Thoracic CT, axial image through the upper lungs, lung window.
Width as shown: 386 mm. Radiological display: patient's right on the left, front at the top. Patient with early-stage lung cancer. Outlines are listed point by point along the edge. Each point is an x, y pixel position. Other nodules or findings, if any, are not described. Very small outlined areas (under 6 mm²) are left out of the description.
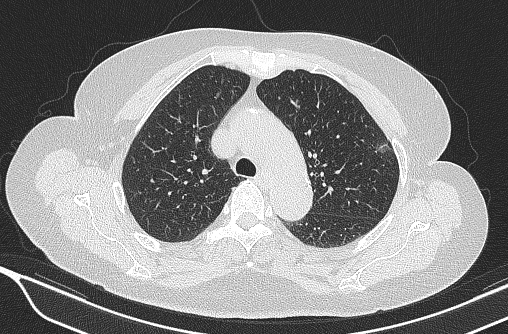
Findings: There is a nodule within the upper left lung, with aerated lung around it, measuring about 9 x 7 mm on this slice. This slice lies near the upper end of the tumor. Its edge follows (382, 141) (386, 142) (386, 149) (384, 151) (381, 151) (378, 149) (378, 147) (381, 146).